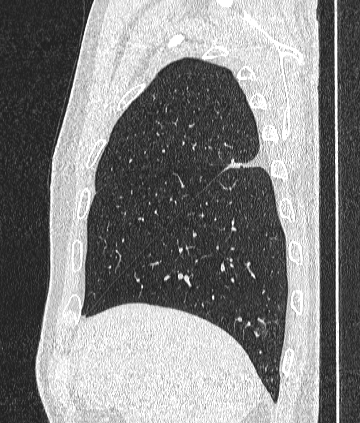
CT of the lungs, sagittal reformat through the right lung, lung window (level -500, width 1400 HU).
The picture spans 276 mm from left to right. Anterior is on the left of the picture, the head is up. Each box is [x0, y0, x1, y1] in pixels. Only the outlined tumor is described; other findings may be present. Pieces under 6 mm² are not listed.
Description: There is a pure ground-glass nodule in the lower right lung, surrounded by aerated lung, toward the back, measuring about 12 x 11 mm on this plane. Position: [255, 326, 268, 339].
IMPRESSION: Concerning for primary lung cancer.